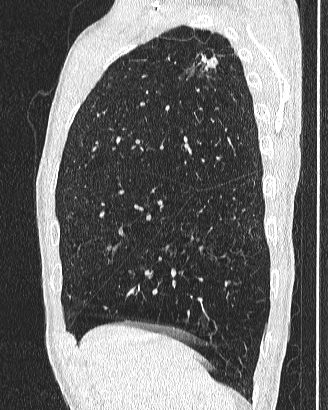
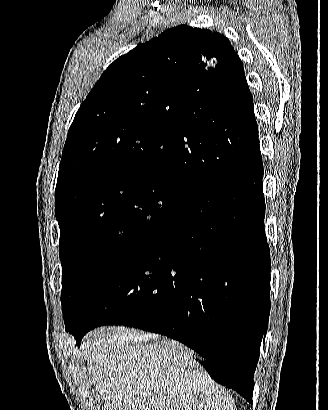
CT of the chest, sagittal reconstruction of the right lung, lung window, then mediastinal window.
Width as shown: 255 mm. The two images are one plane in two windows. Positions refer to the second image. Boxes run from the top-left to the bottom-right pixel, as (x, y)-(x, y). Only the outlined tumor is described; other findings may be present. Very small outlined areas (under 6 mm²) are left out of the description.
There is a nodule within the upper right lung, with aerated lung around it, posteriorly, measuring about 19 by 14 mm on this plane. Only the margin of the tumor lies in this plane. It lies within (197, 51)-(218, 68).